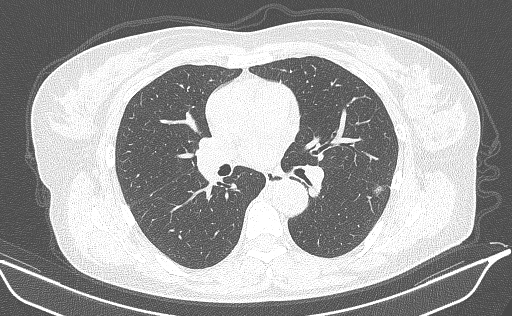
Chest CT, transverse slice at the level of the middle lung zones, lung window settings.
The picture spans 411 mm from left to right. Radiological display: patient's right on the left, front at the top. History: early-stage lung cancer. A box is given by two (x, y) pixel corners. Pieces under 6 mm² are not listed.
FINDINGS: A nodule is seen within the mid left lung, with aerated lung around it; it measures about 1.4 x 1.1 cm here. Location on the image: (371, 184)-(385, 198).
Summary: In keeping with the known early-stage lung cancer.